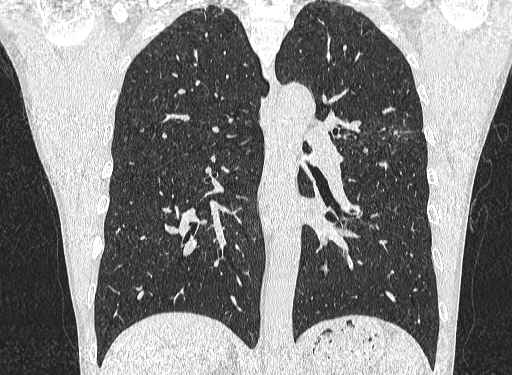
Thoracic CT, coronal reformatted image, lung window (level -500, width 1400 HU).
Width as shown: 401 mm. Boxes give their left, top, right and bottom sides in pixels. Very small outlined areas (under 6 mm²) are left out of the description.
The outlined tumor is cut in two separate parts on this plane. The tumor lies in the left lung, surrounded by aerated lung. Part 1 measures about 9 x 6 mm. Part 2 measures about 6 x 6 mm. Only the margin of the tumor lies in this plane. Part 1. Its bounding box is left=394, top=130, right=404, bottom=137. Part 2. It lies within left=386, top=128, right=391, bottom=133.